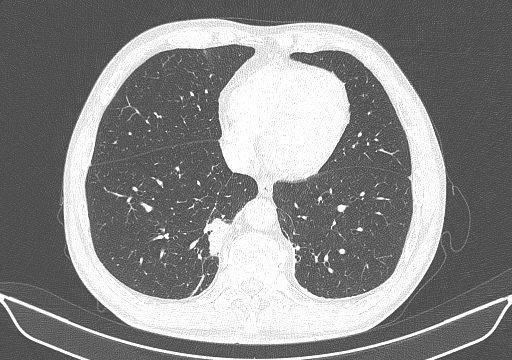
Chest CT, axial image, lung window (level -700, width 1500 HU).
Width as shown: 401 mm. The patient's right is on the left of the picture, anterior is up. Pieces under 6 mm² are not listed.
- Findings: Mass within the lower right lung, toward the back, about 37 by 20 mm in this plane.
- Impression: Primary lung cancer should be considered.